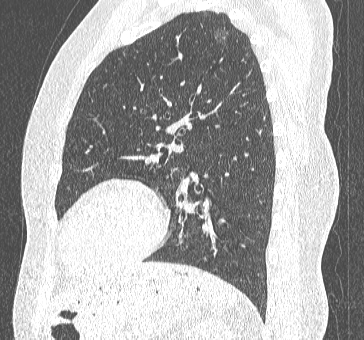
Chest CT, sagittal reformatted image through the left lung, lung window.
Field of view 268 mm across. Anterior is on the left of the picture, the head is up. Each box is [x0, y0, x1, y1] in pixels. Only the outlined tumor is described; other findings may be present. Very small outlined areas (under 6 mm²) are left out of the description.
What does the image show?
This plane shows a ground-glass nodule within the upper left lung, with aerated lung around it, posteriorly, about 15 x 14 mm. Concerning for primary lung cancer.
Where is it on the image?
Position: [213, 26, 229, 44].